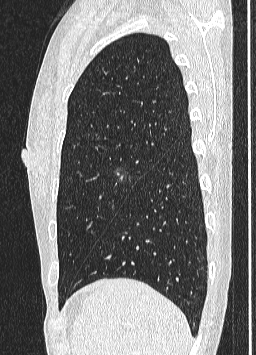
CT of the chest, sagittal reformatted image through the left lung, lung window (level -500, width 1400 HU).
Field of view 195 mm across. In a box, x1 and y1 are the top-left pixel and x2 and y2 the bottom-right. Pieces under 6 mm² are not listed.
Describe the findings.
A nodule is seen within the mid left lung, with aerated lung around it; it measures about 1.5 x 1.4 cm here. Primary lung cancer should be considered.
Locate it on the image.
It lies within x1=113 y1=167 x2=130 y2=183.